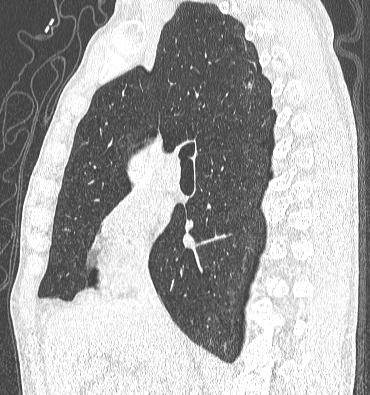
CT of the lungs, sagittal reformat through the right lung, lung window settings.
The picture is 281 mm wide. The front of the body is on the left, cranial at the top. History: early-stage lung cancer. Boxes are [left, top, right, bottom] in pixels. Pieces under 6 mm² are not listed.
FINDINGS: This plane shows a nodule in the upper right lung, posteriorly, about 6 x 5 mm. Only the margin of the tumor lies in this plane. Location on the image: [246, 80, 251, 87].